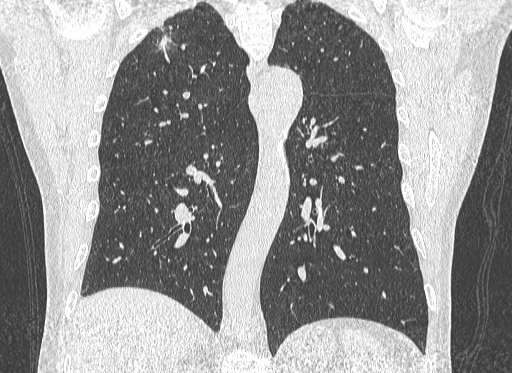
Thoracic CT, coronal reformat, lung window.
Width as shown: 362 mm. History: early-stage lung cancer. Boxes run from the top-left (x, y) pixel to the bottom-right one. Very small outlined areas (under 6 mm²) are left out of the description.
Description: Two separate areas of tumor are outlined on this plane. The tumor lies within the upper right lung. Part 1 measures about 25 by 23 mm. Part 2 measures about 4 by 4 mm. Part 1. It lies within (152, 25) to (177, 57). Part 2. It lies within (149, 48) to (152, 51).
Impression: This is the known early-stage lung cancer.